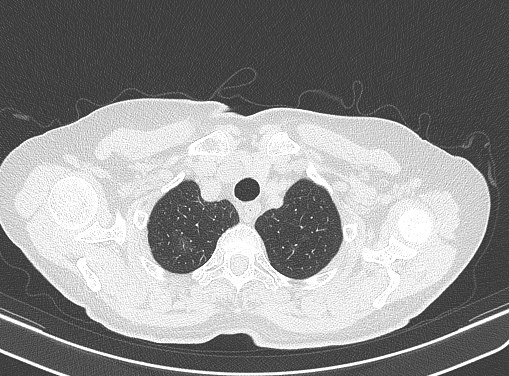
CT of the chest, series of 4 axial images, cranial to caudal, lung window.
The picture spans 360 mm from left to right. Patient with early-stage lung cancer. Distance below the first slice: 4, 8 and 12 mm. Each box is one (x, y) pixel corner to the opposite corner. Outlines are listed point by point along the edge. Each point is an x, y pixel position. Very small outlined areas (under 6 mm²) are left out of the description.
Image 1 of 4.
Nodule within the upper right lung, with aerated lung around it, about 13 by 9 mm in this plane. Outline: 183,237 186,237 188,243 192,243 194,250 191,250 190,246 188,246 186,250 183,250 183,247 185,245 184,243 181,243.
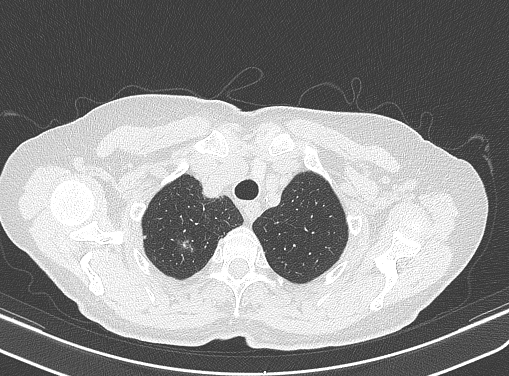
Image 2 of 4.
It measures about 1.3 x 1.1 cm on this slice. It lies within (178, 238) to (194, 251).
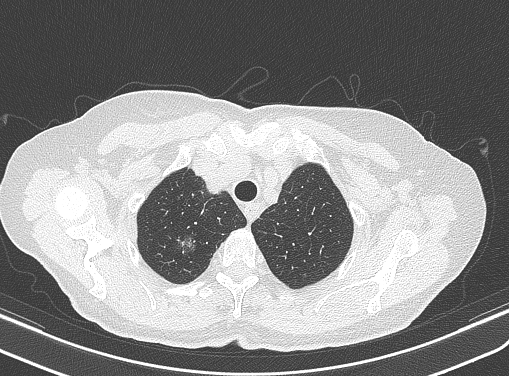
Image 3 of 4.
It measures about 1.4 x 1.2 cm on this slice. Location on the image: (180, 235) to (195, 252).
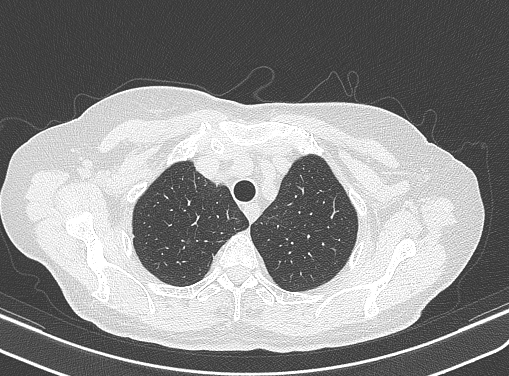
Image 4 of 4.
The nodule measures about 8 by 6 mm here. The tumor is larger on the slices above. Its bounding box is (182, 240) to (188, 248).
Impression: Nodule measuring 1.4 x 1.2 cm on its widest slice and 13 mm from top to bottom, volume about 1.1 mL. This is the known early-stage lung cancer.